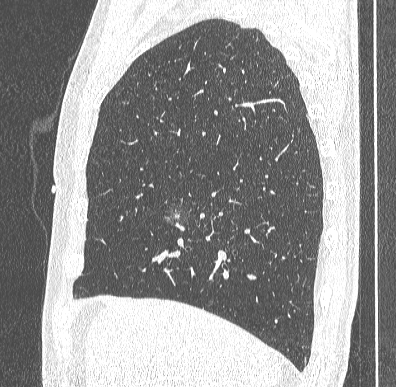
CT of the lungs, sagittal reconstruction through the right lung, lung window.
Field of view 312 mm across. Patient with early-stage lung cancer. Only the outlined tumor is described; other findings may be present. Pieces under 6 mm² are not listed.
- Findings: This plane shows a nodule in the right lung, surrounded by aerated lung, about 2.5 x 2.0 cm.
- Impression: This is the known early-stage lung cancer.